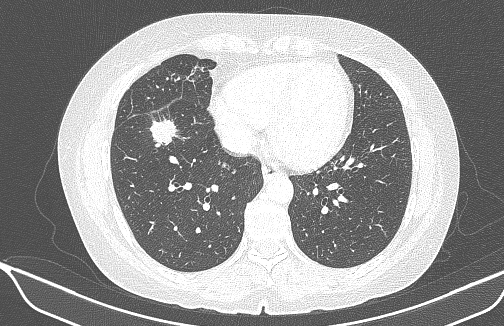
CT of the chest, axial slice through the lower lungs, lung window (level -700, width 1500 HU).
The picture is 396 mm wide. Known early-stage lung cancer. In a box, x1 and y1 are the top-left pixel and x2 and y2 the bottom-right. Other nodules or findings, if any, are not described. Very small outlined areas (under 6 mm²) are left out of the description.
Findings: There is a solid nodule in the lower right lung, surrounded by aerated lung, measuring about 2.5 x 2.4 cm on this slice. It lies within x1=149 y1=118 x2=178 y2=147.
Conclusion: This is the known early-stage lung cancer.